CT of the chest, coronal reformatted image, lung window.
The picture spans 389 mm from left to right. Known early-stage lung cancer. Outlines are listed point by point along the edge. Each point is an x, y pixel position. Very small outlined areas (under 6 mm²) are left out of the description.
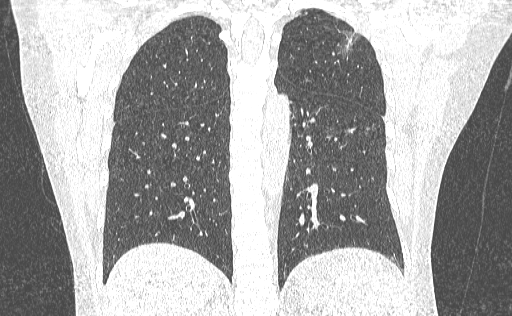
Nodule within the upper left lung, about 2.3 x 1.6 cm in this plane. Its edge follows (343, 29) (354, 30) (356, 34) (359, 34) (359, 40) (356, 41) (355, 48) (354, 50) (351, 51) (350, 56) (340, 56) (339, 53) (340, 42) (343, 40) (344, 37). This is the known early-stage lung cancer.